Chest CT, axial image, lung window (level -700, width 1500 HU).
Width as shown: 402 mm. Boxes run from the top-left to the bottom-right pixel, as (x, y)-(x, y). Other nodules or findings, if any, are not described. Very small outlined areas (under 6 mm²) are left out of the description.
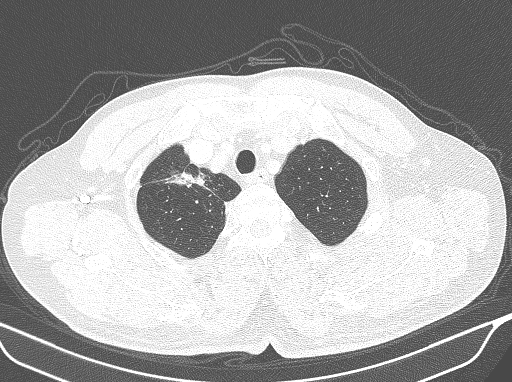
This slice shows a solid mass in the upper right lung, surrounded by aerated lung, about 30 by 12 mm. Its bounding box is (165, 171)-(202, 187). Suspicious for primary lung cancer.